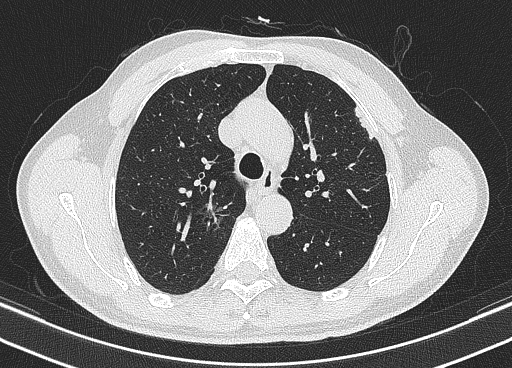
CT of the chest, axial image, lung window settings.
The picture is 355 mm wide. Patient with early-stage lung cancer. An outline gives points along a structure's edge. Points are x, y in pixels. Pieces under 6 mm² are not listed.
FINDINGS: This slice shows a nodule in the right lung, about 24 by 20 mm. Its edge follows (209, 204) (214, 206) (220, 205) (225, 211) (230, 211) (230, 216) (225, 219) (225, 222) (222, 225) (223, 230) (208, 232) (203, 226) (203, 221) (199, 219) (200, 214) (198, 212) (204, 206).
Conclusion: In keeping with the known early-stage lung cancer.